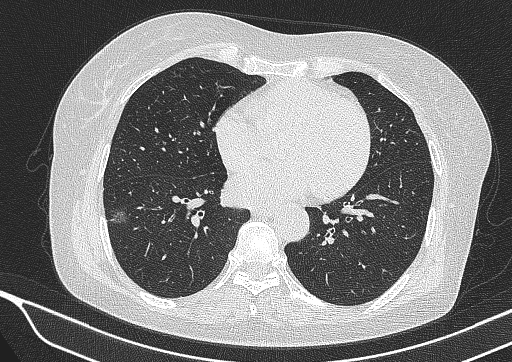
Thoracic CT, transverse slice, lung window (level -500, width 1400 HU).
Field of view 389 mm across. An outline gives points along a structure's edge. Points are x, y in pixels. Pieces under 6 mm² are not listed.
{"findings": "There is a nodule within the right lung, with aerated lung around it, measuring about 18 x 17 mm on this slice.", "position": "Its edge follows 122,205 126,207 126,210 124,212 125,215 129,218 129,220 124,223 121,222 117,226 115,226 113,224 113,221 110,219 113,215 113,212 112,211 110,213 109,211 110,210 111,211 114,206 117,208.", "impression": "Primary lung cancer should be considered."}